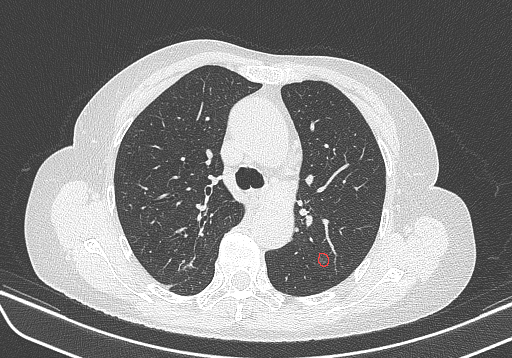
CT of the chest, axial image, lung window (level -600, width 1500 HU).
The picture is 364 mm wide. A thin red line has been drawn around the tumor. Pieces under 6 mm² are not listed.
FINDINGS: This slice shows a nodule in the left lung, surrounded by aerated lung, toward the back, about 9 x 7 mm. The tumor is larger on the slices below.